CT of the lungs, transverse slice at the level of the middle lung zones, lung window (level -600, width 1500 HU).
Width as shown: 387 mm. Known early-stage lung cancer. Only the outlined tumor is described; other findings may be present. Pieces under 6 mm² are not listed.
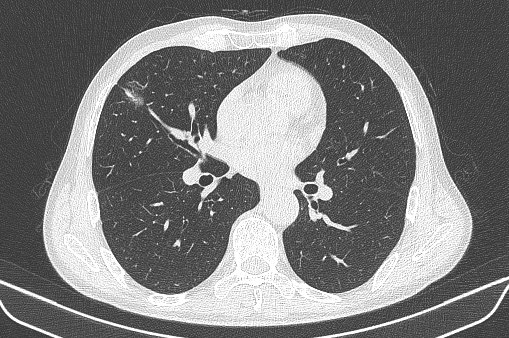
On this image: There is a nodule in the mid right lung, surrounded by aerated lung, anteriorly, measuring about 2.2 x 1.8 cm on this slice.
Conclusion: This is the known early-stage lung cancer.